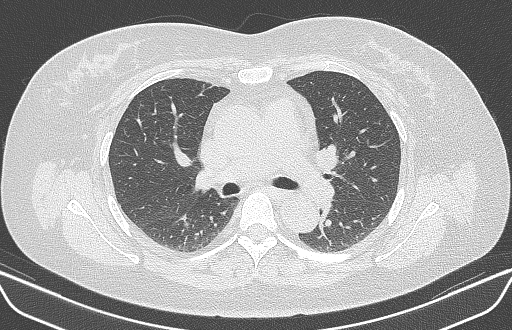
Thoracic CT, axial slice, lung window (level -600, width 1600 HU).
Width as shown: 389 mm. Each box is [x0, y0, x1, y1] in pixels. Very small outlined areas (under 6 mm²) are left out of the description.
This slice shows a nodule within the mid right lung, with aerated lung around it, posteriorly, about 9 by 7 mm. This slice lies near the upper end of the tumor. Position: [181, 219, 189, 229].